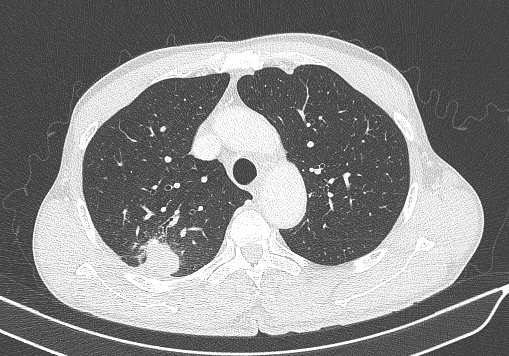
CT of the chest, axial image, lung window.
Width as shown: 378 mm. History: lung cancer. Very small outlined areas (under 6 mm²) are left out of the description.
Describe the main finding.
This slice shows a mass within the upper right lung, posteriorly, about 34 x 30 mm. In keeping with the known lung cancer.